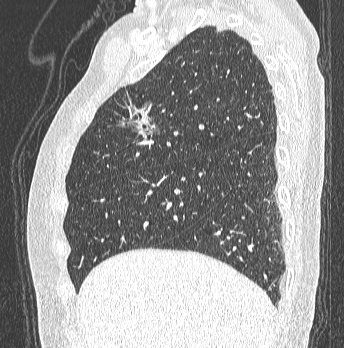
Thoracic CT, sagittal reformat through the right lung, lung window (level -600, width 1500 HU).
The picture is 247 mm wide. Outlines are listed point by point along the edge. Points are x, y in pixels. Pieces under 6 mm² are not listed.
This plane shows a mass in the mid right lung, surrounded by aerated lung, about 36 x 29 mm. Its edge follows 150,96 152,101 155,103 155,106 149,110 153,114 157,125 157,131 154,134 153,140 140,140 139,136 134,133 130,127 121,123 121,120 128,116 124,109 124,104 128,97 134,100 143,100. Concerning for primary lung cancer.